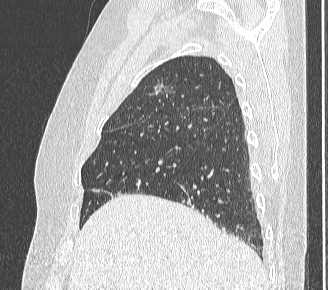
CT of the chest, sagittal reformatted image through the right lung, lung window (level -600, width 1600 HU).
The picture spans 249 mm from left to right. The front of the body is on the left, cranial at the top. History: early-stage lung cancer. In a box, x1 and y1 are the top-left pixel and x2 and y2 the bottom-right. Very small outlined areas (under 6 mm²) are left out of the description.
This plane shows a nodule in the right lung, surrounded by aerated lung, about 1.8 x 1.6 cm. Position: x1=153 y1=80 x2=172 y2=98. This is the known early-stage lung cancer.